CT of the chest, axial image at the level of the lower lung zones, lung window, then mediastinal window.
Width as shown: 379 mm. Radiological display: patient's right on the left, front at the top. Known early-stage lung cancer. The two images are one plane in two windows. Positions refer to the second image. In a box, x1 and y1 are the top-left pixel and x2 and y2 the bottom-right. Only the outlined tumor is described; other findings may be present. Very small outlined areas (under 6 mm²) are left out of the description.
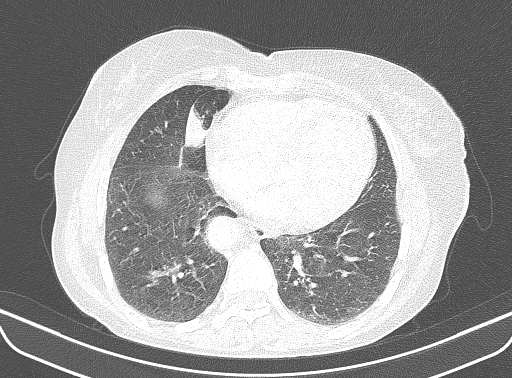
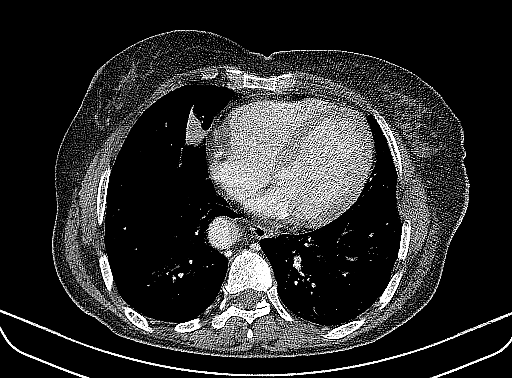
This slice shows a lesion within the lower right lung, toward the front, about 2.8 x 1.6 cm. It has a median CT number of about 55 HU. Position: x1=184 y1=112 x2=205 y2=149. This is the known early-stage lung cancer.